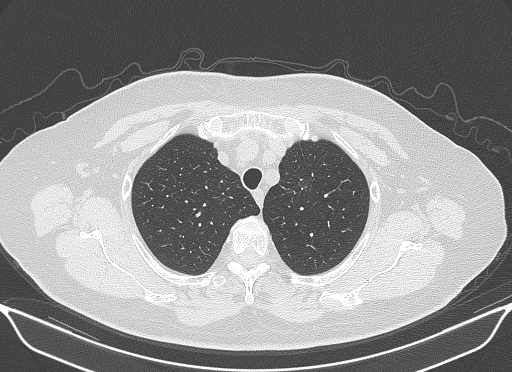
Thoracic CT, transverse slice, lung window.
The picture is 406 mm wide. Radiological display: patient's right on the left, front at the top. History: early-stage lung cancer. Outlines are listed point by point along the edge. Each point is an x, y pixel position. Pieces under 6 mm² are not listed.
On this image: The outlined tumor is cut in two separate parts on this slice. The tumor lies in the upper left lung, surrounded by aerated lung. Part 1 measures about 17 by 8 mm. Part 2 measures about 4 x 3 mm. This slice lies near the lower end of the tumor. Part 1. Its edge follows 299,182 302,182 303,185 312,184 314,186 314,188 312,190 305,189 297,190 294,188 294,186 298,184. Part 2. Its outline runs through 308,194 311,194 311,196 308,196.